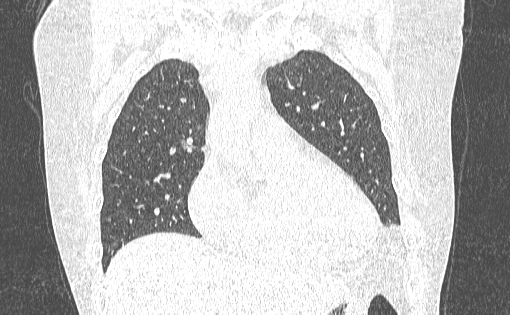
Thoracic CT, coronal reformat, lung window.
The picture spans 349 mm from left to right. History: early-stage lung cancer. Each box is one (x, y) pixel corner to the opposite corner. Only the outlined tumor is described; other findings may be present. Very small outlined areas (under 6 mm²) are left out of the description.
Findings: Two separate areas of tumor are outlined on this plane. The tumor lies in the mid right lung, surrounded by aerated lung. Part 1 measures about 8 by 6 mm. Part 2 measures about 8 by 5 mm. Part 1. It lies within (189, 143) to (196, 153). Part 2. Location on the image: (181, 138) to (187, 148).
Impression: This is the known early-stage lung cancer.